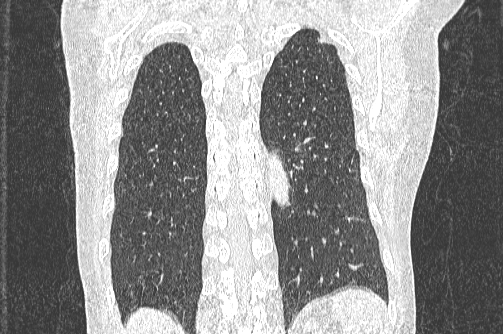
Chest CT, coronal reformatted image, lung window (level -600, width 1500 HU).
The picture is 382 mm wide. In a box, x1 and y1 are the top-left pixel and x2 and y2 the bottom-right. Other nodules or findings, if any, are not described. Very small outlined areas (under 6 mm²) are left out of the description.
Findings: A nodule is seen within the mid left lung, with aerated lung around it; it measures about 6 by 4 mm here. This plane passes near the tumor's edge. It lies within x1=296 y1=142 x2=301 y2=149.